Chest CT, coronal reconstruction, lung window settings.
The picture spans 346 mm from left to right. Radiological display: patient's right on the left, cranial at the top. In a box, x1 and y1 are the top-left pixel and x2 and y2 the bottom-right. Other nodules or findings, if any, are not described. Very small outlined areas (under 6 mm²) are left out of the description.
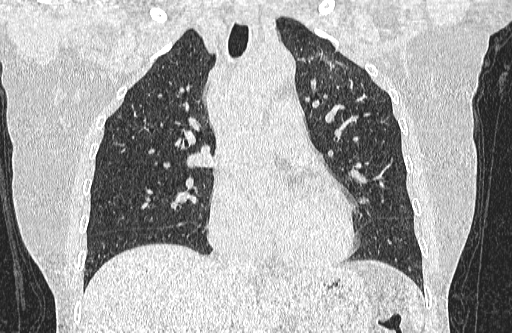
A nodule is seen within the upper left lung, with aerated lung around it; it measures about 6 x 6 mm here. Only the margin of the tumor lies in this plane. Location on the image: x1=328 y1=62 x2=335 y2=69.